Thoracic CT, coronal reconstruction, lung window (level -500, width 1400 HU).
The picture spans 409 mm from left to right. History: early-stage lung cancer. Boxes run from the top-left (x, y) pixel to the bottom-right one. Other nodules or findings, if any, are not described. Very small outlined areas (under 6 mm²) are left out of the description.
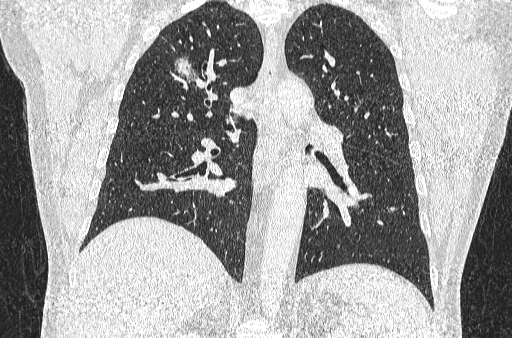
Description: This plane shows a lesion within the upper right lung, about 26 by 18 mm. Its bounding box is (174, 54) to (200, 82).
Impression: In keeping with the known early-stage lung cancer.